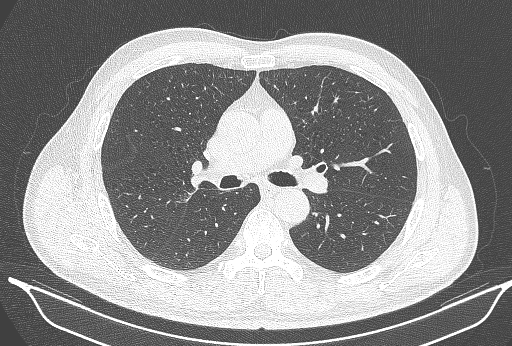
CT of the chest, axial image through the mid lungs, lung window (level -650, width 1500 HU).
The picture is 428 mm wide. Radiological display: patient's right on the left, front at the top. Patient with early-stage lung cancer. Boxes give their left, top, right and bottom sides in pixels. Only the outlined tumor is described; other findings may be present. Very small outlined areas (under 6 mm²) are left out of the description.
FINDINGS: Two separate areas of tumor are outlined on this slice. The tumor lies in the mid right lung, surrounded by aerated lung. Part 1 measures about 8 by 6 mm. Part 2 measures about 4 by 4 mm. The tumor is larger on the slices above. Part 1. Location on the image: left=190, top=189, right=197, bottom=196. Part 2. It lies within left=187, top=197, right=190, bottom=201.